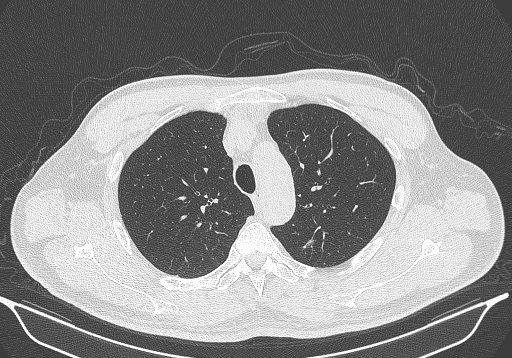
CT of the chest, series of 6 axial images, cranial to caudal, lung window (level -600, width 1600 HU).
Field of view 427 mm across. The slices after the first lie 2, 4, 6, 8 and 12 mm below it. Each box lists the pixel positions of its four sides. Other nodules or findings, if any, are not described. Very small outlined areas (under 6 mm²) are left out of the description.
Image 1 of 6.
There is a nodule in the upper left lung, surrounded by aerated lung, posteriorly, measuring about 11 x 6 mm on this slice. The tumor is larger on the slices below. Position: left=305, top=239, right=313, bottom=249.
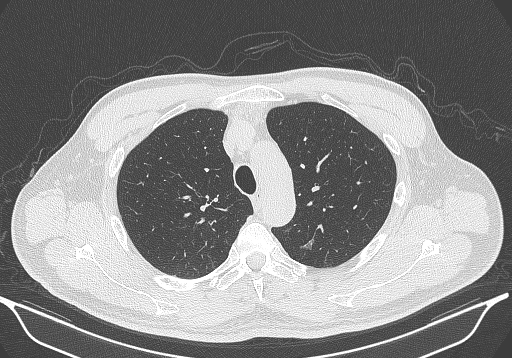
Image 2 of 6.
It measures about 15 by 9 mm on this slice.
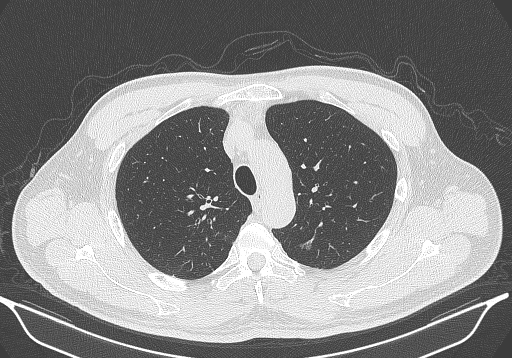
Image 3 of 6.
The nodule measures about 1.5 x 1.2 cm here.
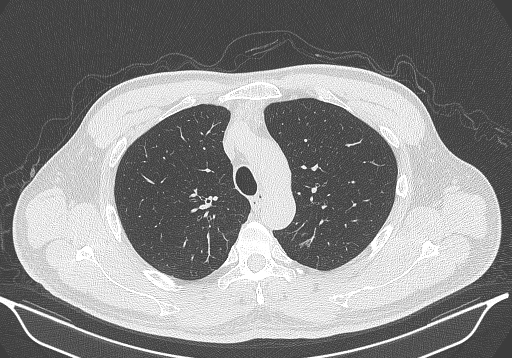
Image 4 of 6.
The nodule measures about 14 x 11 mm here. Its bounding box is left=299, top=236, right=314, bottom=250.
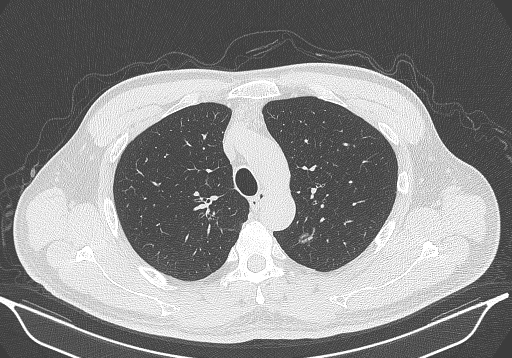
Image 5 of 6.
At this level it is about 1.7 x 1.4 cm.
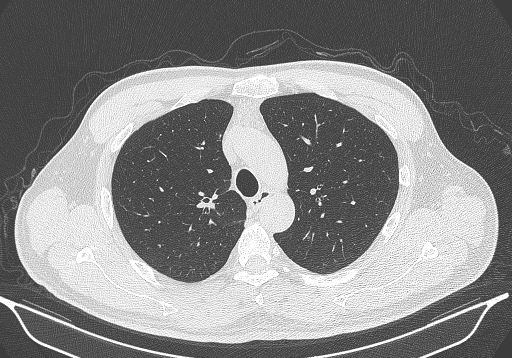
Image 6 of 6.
The nodule measures about 13 by 5 mm here. The tumor is larger on the slices above. Location on the image: left=302, top=229, right=314, bottom=240.
IMPRESSION: Nodule measuring 17 x 14 mm on its widest slice and 15 mm from top to bottom, volume about 1.2 mL. Concerning for primary lung cancer.